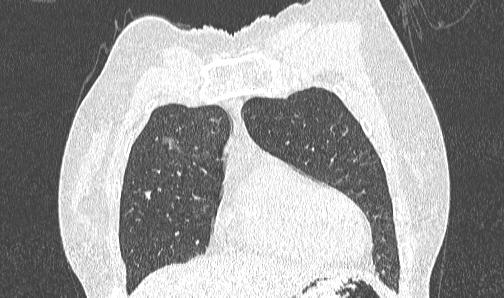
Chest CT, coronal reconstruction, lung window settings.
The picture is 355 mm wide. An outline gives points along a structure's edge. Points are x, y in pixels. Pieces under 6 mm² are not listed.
- Findings: A nodule is seen in the mid right lung, surrounded by aerated lung; it measures about 1.5 x 1.2 cm here.
- Position: 162,135 179,136 178,145 175,151 172,151 167,144 164,144 161,139.
- Impression: Suspicious for primary lung cancer.